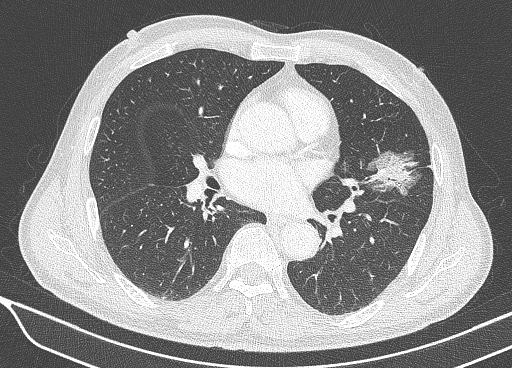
CT of the chest, transverse slice, lung window (level -600, width 1600 HU).
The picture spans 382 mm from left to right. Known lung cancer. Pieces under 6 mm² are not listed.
Mass in the left lung, surrounded by aerated lung, about 42 x 36 mm in this plane. This is the known lung cancer.